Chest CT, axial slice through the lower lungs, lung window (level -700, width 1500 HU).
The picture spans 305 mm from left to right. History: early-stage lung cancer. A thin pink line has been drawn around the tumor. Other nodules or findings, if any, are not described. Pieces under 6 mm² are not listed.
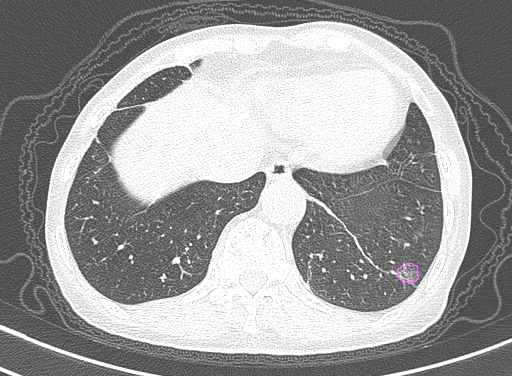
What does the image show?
This slice shows a nodule within the lower left lung, with aerated lung around it, toward the back, about 13 by 11 mm. This is the known early-stage lung cancer.